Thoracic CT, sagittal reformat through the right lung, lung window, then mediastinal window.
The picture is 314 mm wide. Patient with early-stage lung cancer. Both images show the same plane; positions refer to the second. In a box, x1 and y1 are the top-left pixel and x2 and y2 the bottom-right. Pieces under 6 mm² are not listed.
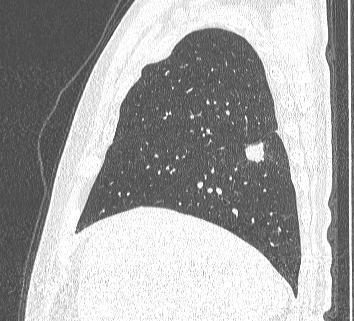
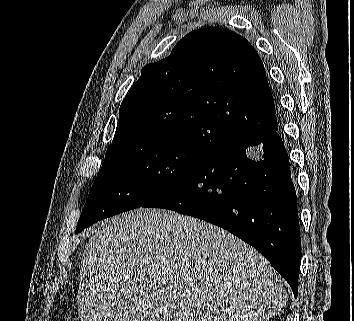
{"findings": "There is a solid nodule within the mid right lung, with aerated lung around it, posteriorly, measuring about 2.1 x 2.0 cm on this plane.", "position": "x1=245 y1=142 x2=264 y2=163.", "impression": "This is the known early-stage lung cancer."}